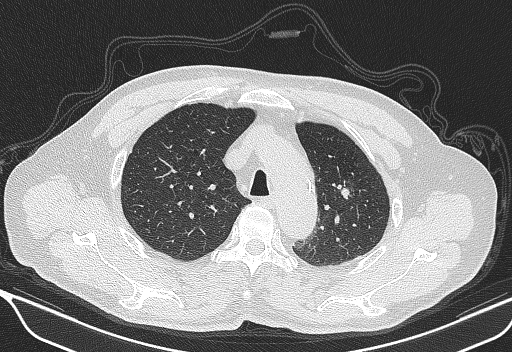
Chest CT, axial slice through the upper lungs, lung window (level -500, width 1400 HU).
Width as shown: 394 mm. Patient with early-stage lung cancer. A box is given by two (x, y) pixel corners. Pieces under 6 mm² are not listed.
FINDINGS: A nodule is seen in the upper left lung, surrounded by aerated lung; it measures about 12 x 9 mm here. Position: (339, 185)-(351, 199).
Conclusion: In keeping with the known early-stage lung cancer.